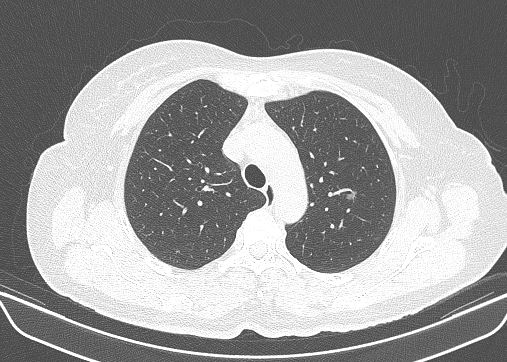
Chest CT, axial slice through the upper lungs, lung window (level -700, width 1500 HU).
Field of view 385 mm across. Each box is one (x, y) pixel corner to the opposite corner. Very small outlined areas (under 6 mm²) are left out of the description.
- Findings: There is a nodule in the upper left lung, surrounded by aerated lung, measuring about 11 x 9 mm on this slice.
- Position: (346, 190) to (357, 201).
- Impression: Concerning for primary lung cancer.